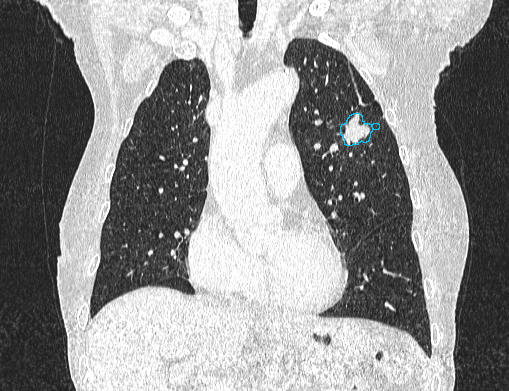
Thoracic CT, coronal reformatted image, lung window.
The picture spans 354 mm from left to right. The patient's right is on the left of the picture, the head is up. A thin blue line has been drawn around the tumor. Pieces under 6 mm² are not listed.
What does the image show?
Two separate areas of tumor are outlined on this plane. The tumor lies within the mid left lung, with aerated lung around it. Part 1 measures about 23 by 21 mm. Part 2 measures about 4 by 4 mm. Primary lung cancer should be considered.